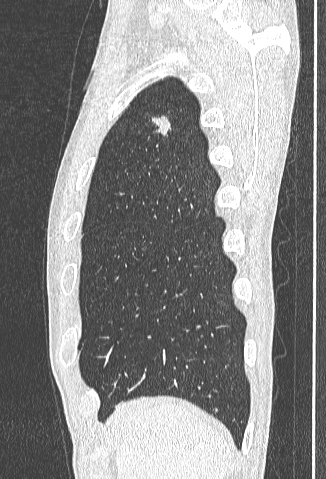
Chest CT, sagittal reconstruction of the right lung, lung window.
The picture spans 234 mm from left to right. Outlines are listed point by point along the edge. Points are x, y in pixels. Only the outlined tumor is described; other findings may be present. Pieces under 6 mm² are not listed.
Findings: A nodule is seen in the upper right lung, surrounded by aerated lung; it measures about 18 by 14 mm here. Its outline runs through (152, 115) (165, 115) (167, 119) (171, 122) (171, 126) (168, 128) (168, 130) (164, 135) (156, 134) (156, 131) (159, 127) (157, 124) (154, 124) (151, 120).
IMPRESSION: Primary lung cancer should be considered.